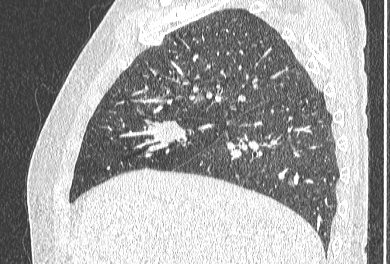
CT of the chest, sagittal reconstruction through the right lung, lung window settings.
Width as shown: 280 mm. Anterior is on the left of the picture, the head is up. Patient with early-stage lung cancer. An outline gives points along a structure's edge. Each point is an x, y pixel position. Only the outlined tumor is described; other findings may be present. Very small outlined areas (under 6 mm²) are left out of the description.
This plane shows a solid mass within the mid right lung, with aerated lung around it, about 3.4 x 2.3 cm. Its edge follows (157, 117) (172, 118) (174, 121) (180, 122) (183, 125) (183, 130) (188, 132) (188, 138) (183, 140) (181, 145) (178, 145) (176, 142) (174, 145) (168, 145) (164, 148) (160, 144) (157, 144) (154, 135) (150, 133) (149, 128) (145, 124) (145, 121) (147, 122) (149, 118). This is the known early-stage lung cancer.